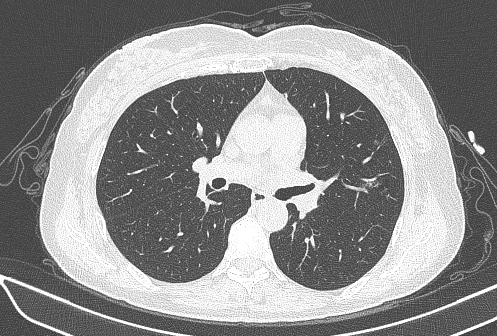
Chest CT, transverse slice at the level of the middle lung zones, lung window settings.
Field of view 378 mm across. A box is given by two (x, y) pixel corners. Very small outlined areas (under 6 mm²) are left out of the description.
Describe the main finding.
This slice shows a pure ground-glass nodule within the mid left lung, with aerated lung around it, about 1.7 x 1.2 cm. Primary lung cancer should be considered.
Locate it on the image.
Position: (359, 176)-(380, 191).